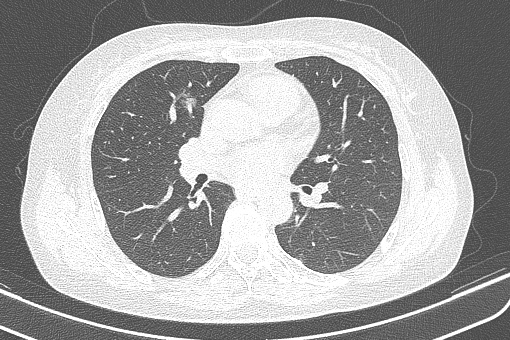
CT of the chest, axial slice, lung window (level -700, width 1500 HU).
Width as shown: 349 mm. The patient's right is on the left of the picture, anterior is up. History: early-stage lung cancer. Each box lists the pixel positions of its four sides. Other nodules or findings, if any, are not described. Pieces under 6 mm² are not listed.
Description: This slice shows a nodule within the mid right lung, with aerated lung around it, toward the front, about 13 x 10 mm. Its bounding box is left=180, top=94, right=197, bottom=108.
Summary: This is the known early-stage lung cancer.